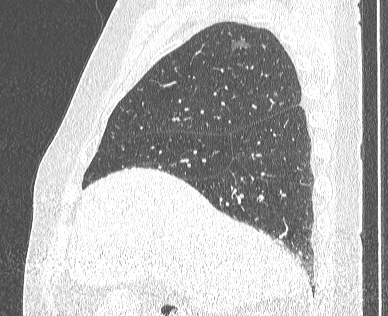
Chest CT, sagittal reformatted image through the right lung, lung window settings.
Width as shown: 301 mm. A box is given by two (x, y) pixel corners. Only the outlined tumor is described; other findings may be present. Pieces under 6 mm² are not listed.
- Findings: Pure ground-glass nodule within the upper right lung, with aerated lung around it, about 15 x 13 mm in this plane.
- Position: (233, 37)-(249, 52).
- Impression: Primary lung cancer should be considered.